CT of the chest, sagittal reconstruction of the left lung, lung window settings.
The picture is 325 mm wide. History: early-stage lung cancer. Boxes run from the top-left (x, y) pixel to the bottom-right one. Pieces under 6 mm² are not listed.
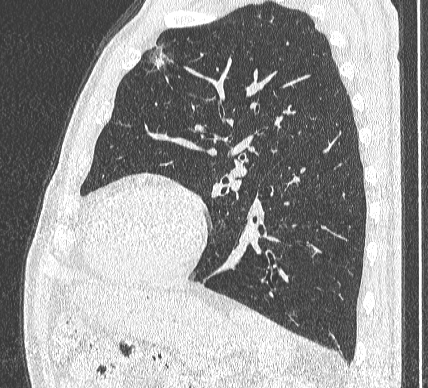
FINDINGS: There is a lesion within the upper left lung, toward the front, measuring about 2.5 x 2.5 cm on this plane. Location on the image: (144, 41) to (175, 73).
Summary: In keeping with the known early-stage lung cancer.